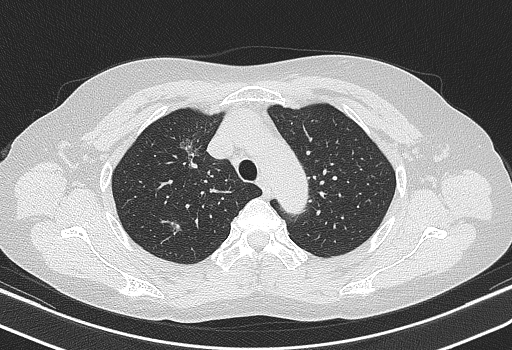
Thoracic CT, transverse slice, lung window.
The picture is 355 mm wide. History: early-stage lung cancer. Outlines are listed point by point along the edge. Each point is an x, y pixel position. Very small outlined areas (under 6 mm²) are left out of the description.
This slice shows a nodule within the upper right lung, with aerated lung around it, about 23 by 13 mm. Its edge follows 182,139 189,139 194,145 197,146 198,153 194,156 194,158 195,161 199,163 198,167 190,166 185,162 187,156 182,148. This is the known early-stage lung cancer.